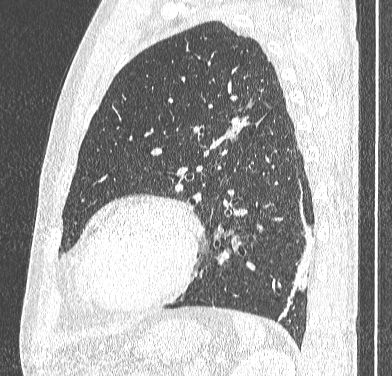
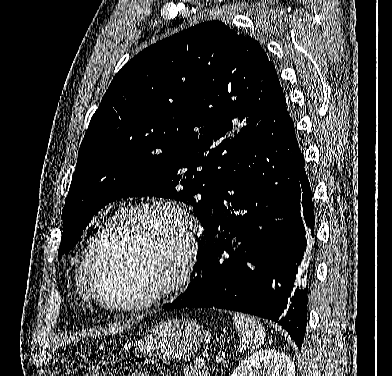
Thoracic CT, sagittal reconstruction through the left lung, shown in a lung window and a soft-tissue window.
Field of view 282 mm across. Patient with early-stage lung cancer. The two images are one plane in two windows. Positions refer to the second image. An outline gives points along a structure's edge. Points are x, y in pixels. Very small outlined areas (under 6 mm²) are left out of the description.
- Findings: Nodule in the left lung, surrounded by aerated lung, about 36 x 14 mm in this plane.
- Position: Its edge follows 250,98 252,98 253,103 253,109 247,114 250,121 243,124 237,140 234,140 233,138 228,140 226,134 228,121 237,114 235,109 238,109 238,113 243,117 245,116 244,111 247,109.
- Impression: This is the known early-stage lung cancer.